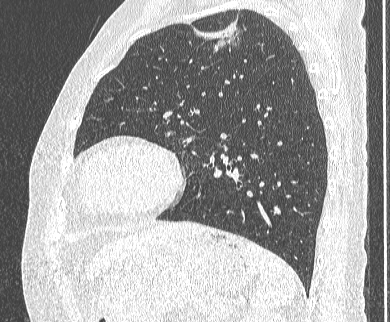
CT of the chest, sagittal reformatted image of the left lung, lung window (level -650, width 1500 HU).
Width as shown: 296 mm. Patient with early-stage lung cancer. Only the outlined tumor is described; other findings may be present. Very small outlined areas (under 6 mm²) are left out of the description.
FINDINGS: A mass is seen in the upper left lung, surrounded by aerated lung; it measures about 38 x 25 mm here.
Summary: In keeping with the known early-stage lung cancer.